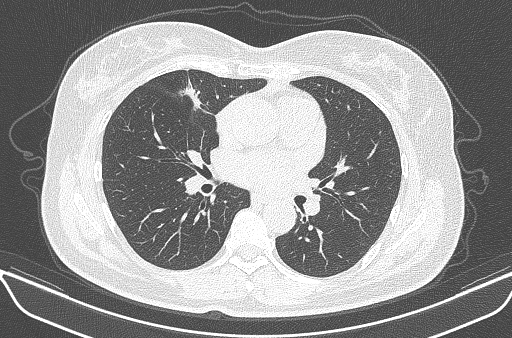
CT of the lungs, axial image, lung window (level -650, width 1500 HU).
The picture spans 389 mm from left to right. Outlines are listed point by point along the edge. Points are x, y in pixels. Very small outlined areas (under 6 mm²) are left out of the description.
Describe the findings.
Solid nodule in the mid right lung, surrounded by aerated lung, anteriorly, about 2.0 x 1.6 cm in this plane. Concerning for primary lung cancer.
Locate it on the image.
Outline: 195,84 198,86 197,89 199,91 199,94 197,96 200,101 200,104 195,106 194,107 195,108 193,109 192,108 193,106 191,103 194,100 194,98 191,97 187,93 185,97 182,97 181,90 189,86 192,87.